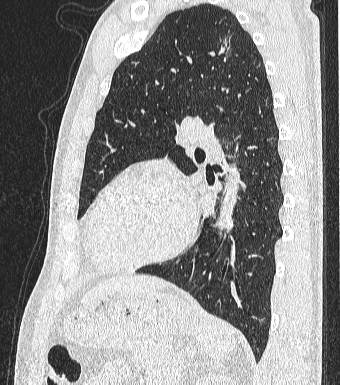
Thoracic CT, sagittal reformatted image through the left lung, lung window settings.
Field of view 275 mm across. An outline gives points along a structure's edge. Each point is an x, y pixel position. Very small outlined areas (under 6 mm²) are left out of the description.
There is a nodule within the upper left lung, with aerated lung around it, measuring about 24 x 15 mm on this plane. Its outline runs through 228,30 233,31 233,34 229,38 229,40 231,42 230,46 231,51 230,55 224,57 221,55 218,55 217,53 218,49 221,48 218,45 218,42 220,41 220,38 223,33 225,33. Concerning for primary lung cancer.